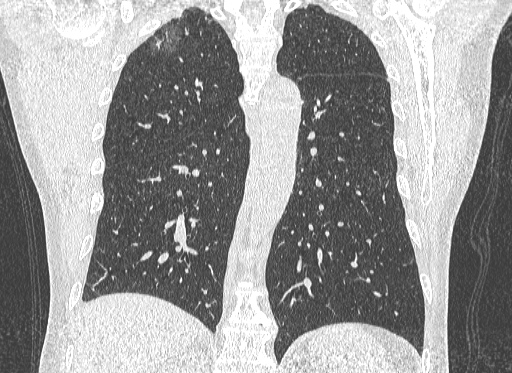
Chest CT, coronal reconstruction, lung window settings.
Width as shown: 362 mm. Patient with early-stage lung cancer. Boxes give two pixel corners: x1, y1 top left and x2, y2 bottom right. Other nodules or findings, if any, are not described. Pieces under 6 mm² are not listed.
On this image: Nodule within the upper right lung, about 29 by 22 mm in this plane. Position: x1=150 y1=24 x2=183 y2=56.
IMPRESSION: In keeping with the known early-stage lung cancer.